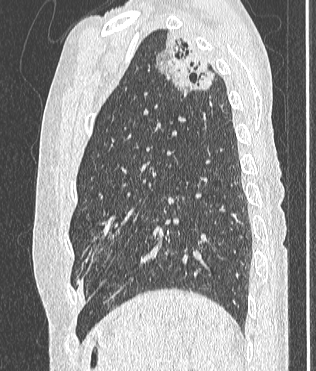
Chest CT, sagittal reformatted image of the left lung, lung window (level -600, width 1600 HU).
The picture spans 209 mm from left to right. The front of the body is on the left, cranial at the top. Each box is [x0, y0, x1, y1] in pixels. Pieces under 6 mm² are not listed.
There is a solid mass in the upper left lung, measuring about 48 by 34 mm on this plane. Position: [156, 30, 214, 97]. Concerning for primary lung cancer.